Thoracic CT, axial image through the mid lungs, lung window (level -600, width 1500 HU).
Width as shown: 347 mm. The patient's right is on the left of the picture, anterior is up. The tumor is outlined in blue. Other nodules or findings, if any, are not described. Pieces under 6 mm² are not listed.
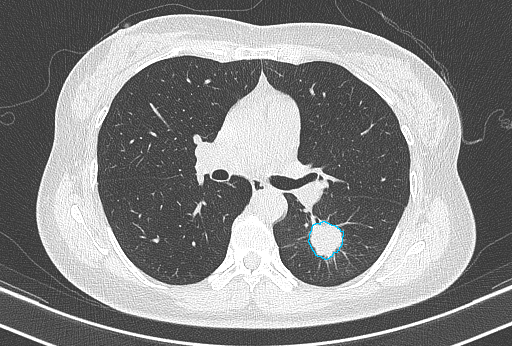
Description: Solid nodule in the mid left lung, surrounded by aerated lung, toward the back, about 25 by 24 mm in this plane.
Summary: Concerning for primary lung cancer.